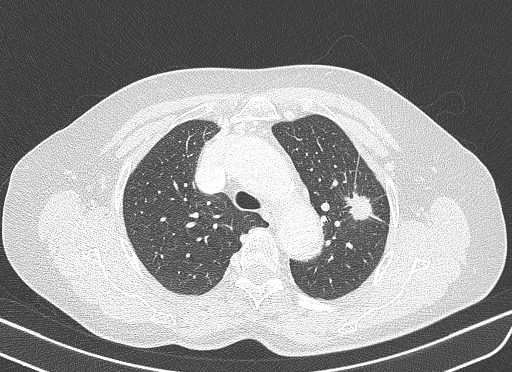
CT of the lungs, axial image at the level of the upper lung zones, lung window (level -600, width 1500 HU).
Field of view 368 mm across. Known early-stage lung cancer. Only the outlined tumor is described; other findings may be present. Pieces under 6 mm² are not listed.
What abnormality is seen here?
This slice shows a solid nodule within the upper left lung, with aerated lung around it, about 24 by 20 mm. This is the known early-stage lung cancer.